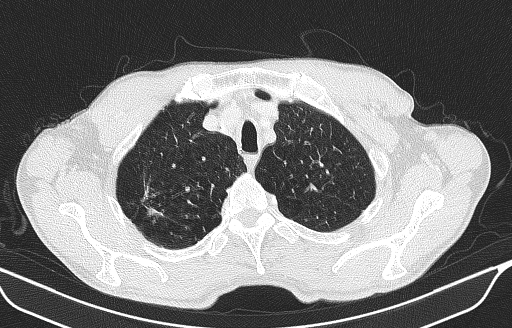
CT of the chest, 6 axial slices from top to bottom, lung window (level -500, width 1400 HU).
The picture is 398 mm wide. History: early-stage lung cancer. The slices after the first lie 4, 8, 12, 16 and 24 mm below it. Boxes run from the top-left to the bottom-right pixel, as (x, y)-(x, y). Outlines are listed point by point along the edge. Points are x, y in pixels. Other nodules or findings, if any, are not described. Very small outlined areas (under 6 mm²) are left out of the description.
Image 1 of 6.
A nodule is seen within the upper right lung, with aerated lung around it; it measures about 22 by 9 mm here. This slice lies near the upper end of the tumor. Its outline runs through (145, 190) (152, 191) (152, 194) (149, 196) (149, 203) (155, 212) (152, 215) (150, 214) (150, 217) (143, 200).
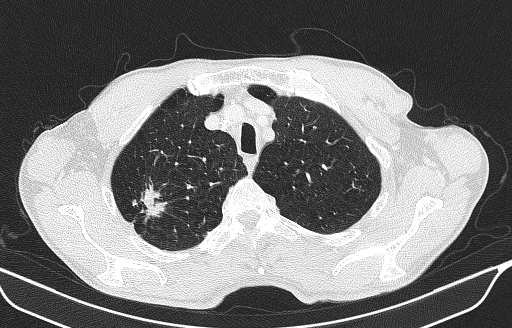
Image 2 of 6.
The solid nodule measures about 25 by 22 mm here. Position: (138, 188)-(167, 218).
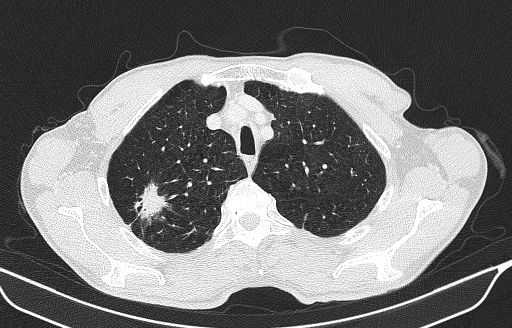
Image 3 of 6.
The solid nodule measures about 29 by 26 mm here. Its bounding box is (134, 184)-(168, 218).
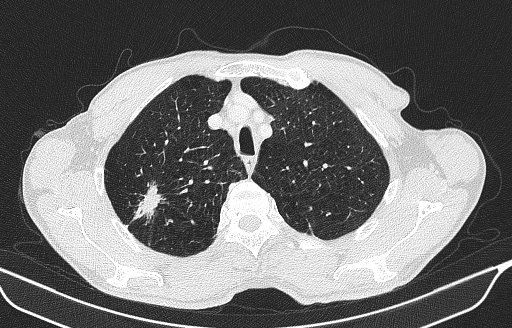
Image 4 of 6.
The solid nodule measures about 30 by 20 mm here. Outline: (151, 183) (157, 185) (159, 191) (158, 194) (160, 195) (161, 199) (162, 200) (165, 198) (162, 201) (161, 199) (160, 200) (160, 203) (155, 209) (149, 214) (144, 214) (140, 219) (141, 217) (134, 211) (138, 208) (137, 206) (139, 200) (146, 196) (146, 189).
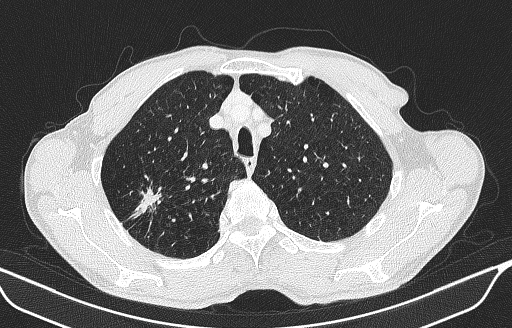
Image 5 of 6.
Two separate areas of tumor are outlined on this slice. The tumor lies in the upper right lung, surrounded by aerated lung. Part 1 measures about 22 by 18 mm. Part 2 measures about 6 by 5 mm. Part 1. It lies within (139, 185)-(161, 212). Part 2. Location on the image: (134, 209)-(140, 215).
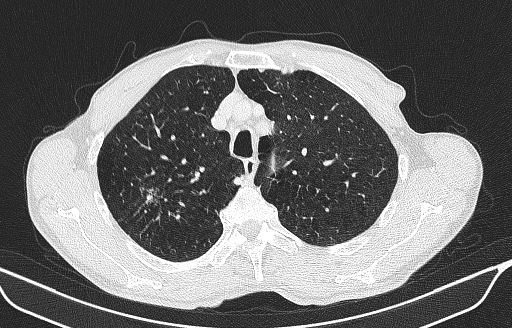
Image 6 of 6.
This slice shows a nodule within the upper right lung, with aerated lung around it, about 14 x 13 mm. This slice lies near the lower end of the tumor. Position: (143, 188)-(158, 203).
Summary: The solid nodule measures 29 by 26 mm at its widest and spans 30 mm craniocaudally. In keeping with the known early-stage lung cancer.